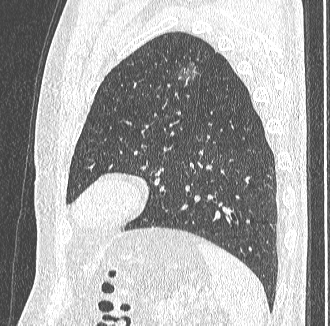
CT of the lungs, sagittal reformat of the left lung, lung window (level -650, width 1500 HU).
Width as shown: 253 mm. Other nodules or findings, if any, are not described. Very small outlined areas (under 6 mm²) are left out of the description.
Findings: A nodule is seen within the upper left lung, with aerated lung around it; it measures about 22 x 17 mm here.
IMPRESSION: Primary lung cancer should be considered.